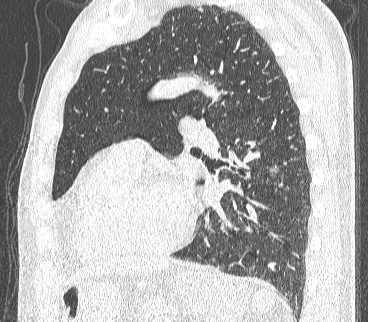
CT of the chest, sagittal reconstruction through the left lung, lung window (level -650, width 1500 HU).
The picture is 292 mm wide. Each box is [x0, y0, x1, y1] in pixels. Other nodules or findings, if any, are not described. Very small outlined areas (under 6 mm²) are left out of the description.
Description: This plane shows a nodule in the left lung, surrounded by aerated lung, toward the back, about 1.1 x 1.0 cm. Position: [269, 163, 280, 174].
IMPRESSION: Concerning for primary lung cancer.